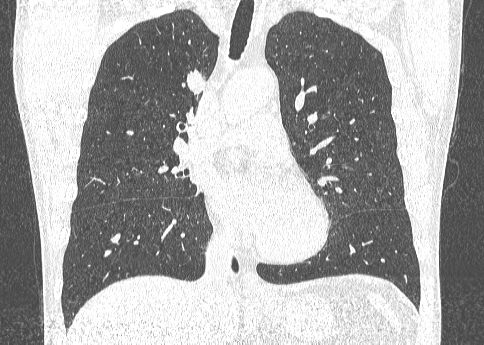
Thoracic CT, coronal reformatted image, lung window (level -700, width 1500 HU).
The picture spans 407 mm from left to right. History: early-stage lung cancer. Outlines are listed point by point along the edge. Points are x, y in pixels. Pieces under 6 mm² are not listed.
FINDINGS: A solid nodule is seen in the upper right lung; it measures about 2.2 x 1.8 cm here. Its edge follows 190,70 199,70 201,75 206,76 206,79 203,83 204,89 199,94 191,93 190,89 188,87 188,83 185,79 185,76 189,73.
Conclusion: In keeping with the known early-stage lung cancer.